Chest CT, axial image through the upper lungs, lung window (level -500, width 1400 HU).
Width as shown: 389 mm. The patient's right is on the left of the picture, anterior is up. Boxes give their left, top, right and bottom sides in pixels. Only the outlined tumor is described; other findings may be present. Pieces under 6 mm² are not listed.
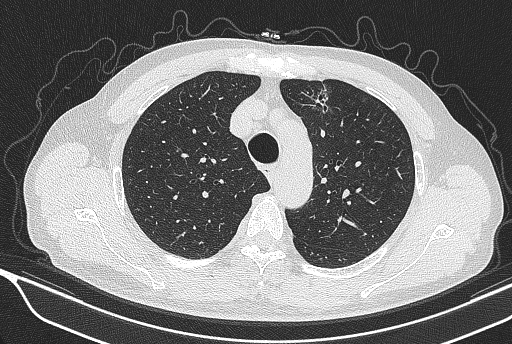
- Findings: A nodule is seen within the upper left lung, anteriorly; it measures about 24 by 23 mm here.
- Position: Its bounding box is left=307, top=85, right=332, bottom=113.
- Impression: Concerning for primary lung cancer.